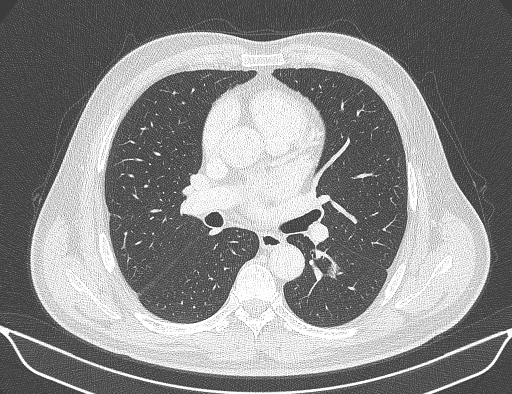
CT of the chest, transverse slice through the mid lungs, lung window.
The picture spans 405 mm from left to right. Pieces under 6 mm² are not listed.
FINDINGS: There is a nodule in the mid left lung, surrounded by aerated lung, posteriorly, measuring about 19 by 12 mm on this slice.
IMPRESSION: Concerning for primary lung cancer.